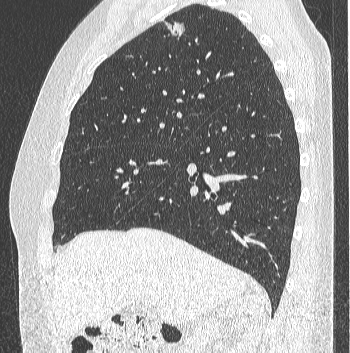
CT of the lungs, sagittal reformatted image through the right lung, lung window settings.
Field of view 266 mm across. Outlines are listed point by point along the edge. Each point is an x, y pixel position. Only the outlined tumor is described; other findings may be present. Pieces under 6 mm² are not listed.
On this image: This plane shows a solid nodule in the upper right lung, surrounded by aerated lung, about 18 x 15 mm. Its outline runs through 180,18 185,24 184,31 181,36 173,36 168,28 165,27 165,21 170,21 173,24 174,21 176,22.
IMPRESSION: Primary lung cancer should be considered.